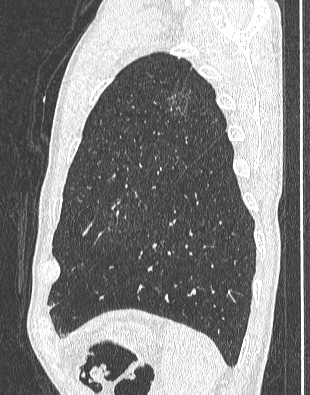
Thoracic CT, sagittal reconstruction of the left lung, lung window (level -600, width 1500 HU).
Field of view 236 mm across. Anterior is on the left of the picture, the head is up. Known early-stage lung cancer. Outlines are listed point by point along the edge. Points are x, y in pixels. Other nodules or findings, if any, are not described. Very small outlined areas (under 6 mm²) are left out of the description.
Lesion within the upper left lung, with aerated lung around it, about 2.0 x 1.8 cm in this plane. Its outline runs through 175,92 180,92 181,95 185,95 186,97 188,97 188,103 183,104 184,111 182,116 179,116 177,114 170,114 171,104 166,103 166,97 168,97 169,95 174,95. In keeping with the known early-stage lung cancer.